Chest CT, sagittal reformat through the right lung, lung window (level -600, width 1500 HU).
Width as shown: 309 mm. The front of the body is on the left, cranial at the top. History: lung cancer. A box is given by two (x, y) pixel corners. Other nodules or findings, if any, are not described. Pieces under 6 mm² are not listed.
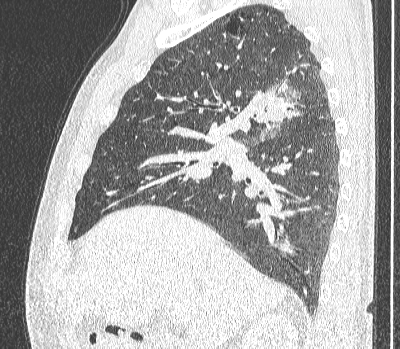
Two separate areas of tumor are outlined on this plane. The tumor lies in the right lung, posteriorly. Part 1 measures about 3.7 x 3.5 cm. Part 2 measures about 4 x 4 mm. Part 1. Its bounding box is (248, 87)-(295, 130). Part 2. Location on the image: (285, 92)-(288, 95). This is the known lung cancer.